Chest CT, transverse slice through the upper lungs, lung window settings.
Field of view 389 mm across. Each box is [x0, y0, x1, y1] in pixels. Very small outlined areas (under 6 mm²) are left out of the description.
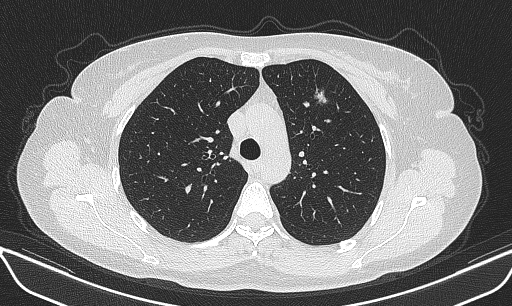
A nodule is seen in the upper left lung, surrounded by aerated lung, anteriorly; it measures about 14 x 11 mm here. Position: [314, 88, 328, 104]. Primary lung cancer should be considered.